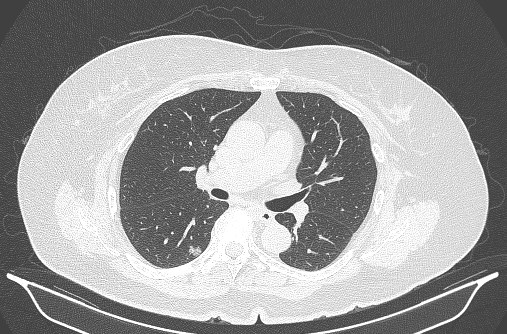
CT of the lungs, transverse slice, lung window (level -650, width 1500 HU).
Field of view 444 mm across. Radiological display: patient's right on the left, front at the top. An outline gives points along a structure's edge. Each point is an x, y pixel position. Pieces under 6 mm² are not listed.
A nodule is seen in the mid right lung, posteriorly; it measures about 1.3 x 1.1 cm here. Its edge follows (191, 245) (199, 246) (201, 252) (198, 256) (195, 257) (190, 254) (188, 248). Concerning for primary lung cancer.